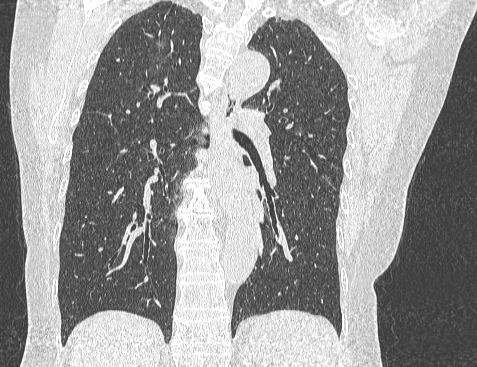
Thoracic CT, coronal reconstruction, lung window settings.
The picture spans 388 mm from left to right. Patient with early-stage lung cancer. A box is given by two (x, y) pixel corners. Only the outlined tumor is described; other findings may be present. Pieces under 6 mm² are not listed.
Two separate areas of tumor are outlined on this plane. The tumor lies within the upper right lung, with aerated lung around it. Part 1 measures about 15 x 12 mm. Part 2 measures about 8 x 5 mm. This plane passes near the tumor's edge. Part 1. Location on the image: (152, 34)-(166, 47). Part 2. Position: (167, 50)-(174, 57).